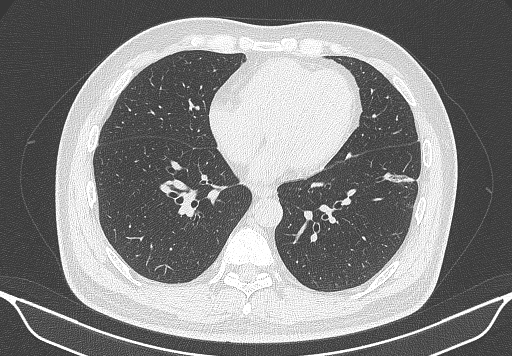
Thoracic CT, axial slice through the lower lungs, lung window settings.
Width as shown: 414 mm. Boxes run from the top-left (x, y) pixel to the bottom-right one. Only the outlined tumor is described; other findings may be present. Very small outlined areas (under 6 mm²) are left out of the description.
{"findings": "A nodule is seen within the lower left lung, with aerated lung around it; it measures about 21 by 16 mm here.", "position": "It lies within (390, 174) to (411, 194).", "impression": "Primary lung cancer should be considered."}